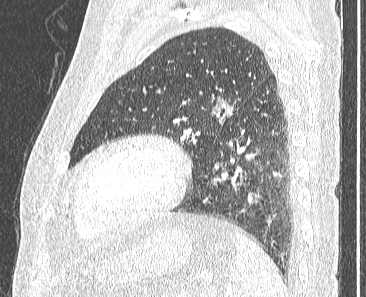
CT of the chest, sagittal reconstruction through the left lung, lung window settings.
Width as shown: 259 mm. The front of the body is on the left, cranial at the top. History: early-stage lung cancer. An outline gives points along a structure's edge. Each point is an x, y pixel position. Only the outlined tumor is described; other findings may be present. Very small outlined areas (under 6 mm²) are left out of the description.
Findings: This plane shows a solid nodule in the mid left lung, surrounded by aerated lung, about 2.1 x 1.8 cm. Its edge follows (219, 96) (229, 98) (235, 112) (234, 116) (227, 115) (222, 125) (218, 123) (217, 118) (210, 115) (210, 112).
Conclusion: In keeping with the known early-stage lung cancer.